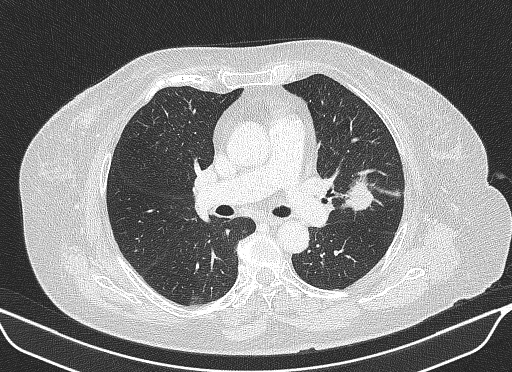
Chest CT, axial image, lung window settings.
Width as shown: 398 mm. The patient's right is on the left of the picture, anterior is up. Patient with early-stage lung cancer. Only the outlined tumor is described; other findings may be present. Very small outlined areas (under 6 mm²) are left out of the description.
On this image: A solid nodule is seen in the mid left lung, surrounded by aerated lung; it measures about 29 x 21 mm here.
Conclusion: In keeping with the known early-stage lung cancer.